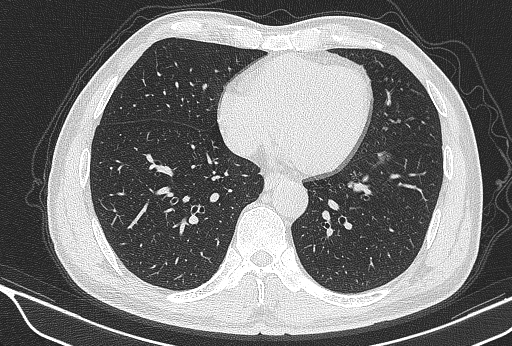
Chest CT, axial image, lung window.
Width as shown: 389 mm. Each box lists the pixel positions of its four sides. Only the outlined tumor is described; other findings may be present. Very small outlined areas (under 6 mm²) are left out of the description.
{"findings": "Nodule within the lower left lung, with aerated lung around it, about 14 by 12 mm in this plane.", "position": "left=374, top=152, right=392, bottom=166.", "impression": "Concerning for primary lung cancer."}